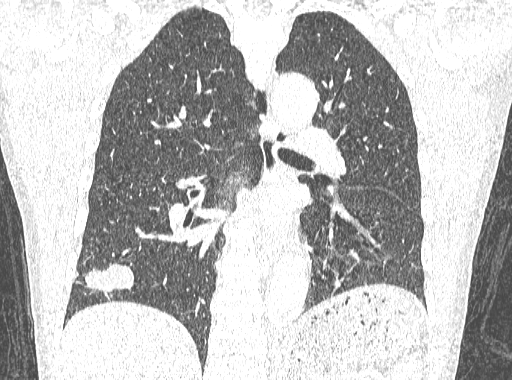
Thoracic CT, coronal reformat, lung window settings.
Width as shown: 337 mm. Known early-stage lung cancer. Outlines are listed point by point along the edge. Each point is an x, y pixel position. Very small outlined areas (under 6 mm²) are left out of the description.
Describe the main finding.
There is a solid mass in the lower right lung, surrounded by aerated lung, measuring about 34 x 21 mm on this plane. In keeping with the known early-stage lung cancer.
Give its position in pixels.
Its edge follows (111, 263) (121, 263) (123, 266) (127, 264) (135, 277) (134, 285) (128, 286) (127, 288) (125, 286) (122, 291) (110, 292) (108, 295) (99, 294) (94, 286) (92, 288) (86, 285) (85, 278) (90, 274) (91, 270) (96, 270) (97, 272) (101, 270) (104, 273).